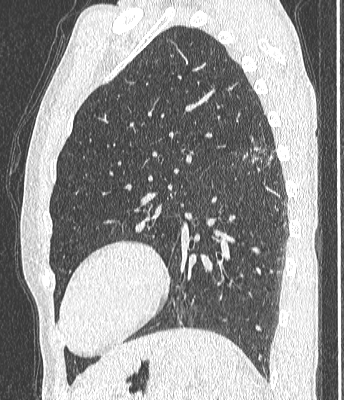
Chest CT, sagittal reformatted image of the left lung, lung window settings.
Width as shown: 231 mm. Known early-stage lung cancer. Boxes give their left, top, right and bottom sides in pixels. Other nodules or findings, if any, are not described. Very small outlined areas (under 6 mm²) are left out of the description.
Two separate areas of tumor are outlined on this plane. The tumor lies in the mid left lung, surrounded by aerated lung, posteriorly. Part 1 measures about 5 x 4 mm. Part 2 measures about 4 x 4 mm. This plane passes near the tumor's edge. Part 1. Location on the image: left=254, top=155, right=257, bottom=160. Part 2. Its bounding box is left=256, top=147, right=259, bottom=151.